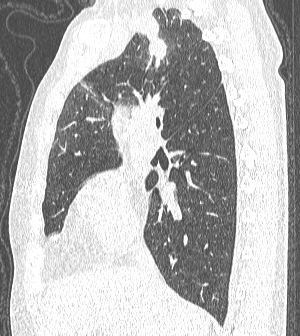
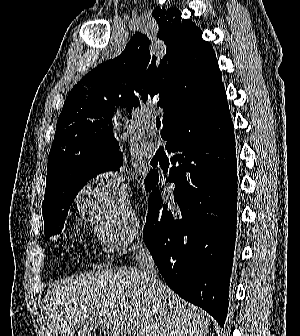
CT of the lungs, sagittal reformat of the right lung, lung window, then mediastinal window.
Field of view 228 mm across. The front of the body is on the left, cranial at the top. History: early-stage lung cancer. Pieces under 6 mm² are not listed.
- Findings: A mass is seen within the upper right lung; it measures about 38 by 20 mm here.
- Appearance: It has a median density of about 25 HU.
- Impression: This is the known early-stage lung cancer.